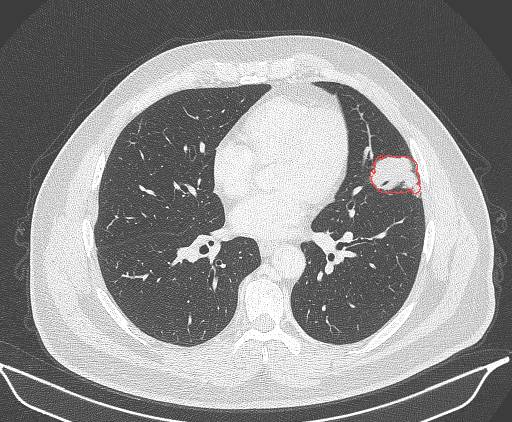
CT of the chest, axial slice at the level of the middle lung zones, lung window settings.
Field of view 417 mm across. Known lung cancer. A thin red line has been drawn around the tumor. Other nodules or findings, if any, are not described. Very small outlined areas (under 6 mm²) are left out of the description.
Solid mass in the mid left lung, about 4.3 x 3.6 cm in this plane. This is the known lung cancer.